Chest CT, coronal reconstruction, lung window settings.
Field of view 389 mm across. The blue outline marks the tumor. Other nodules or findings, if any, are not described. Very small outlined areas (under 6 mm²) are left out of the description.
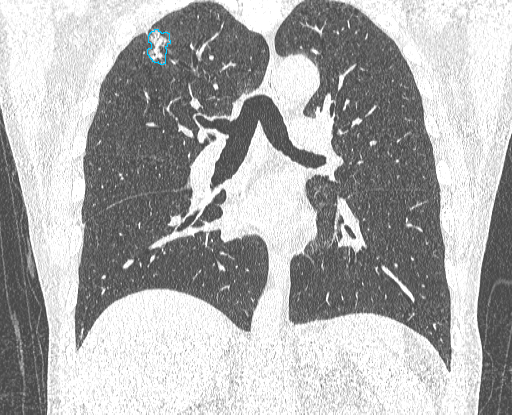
Description: There is a nodule within the upper right lung, with aerated lung around it, measuring about 26 by 19 mm on this plane.
Summary: Suspicious for primary lung cancer.